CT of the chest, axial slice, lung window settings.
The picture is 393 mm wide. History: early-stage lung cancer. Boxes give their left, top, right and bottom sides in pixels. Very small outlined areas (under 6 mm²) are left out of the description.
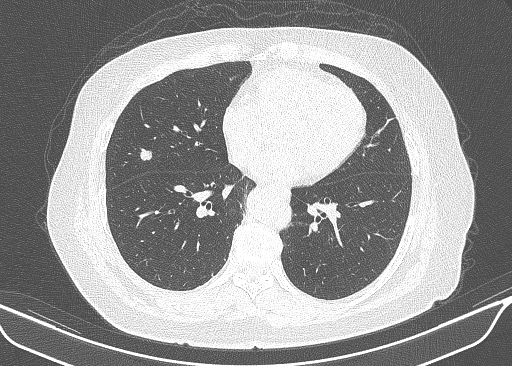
This slice shows a solid nodule in the right lung, surrounded by aerated lung, about 11 by 9 mm. Position: left=139, top=149, right=152, bottom=160. This is the known early-stage lung cancer.